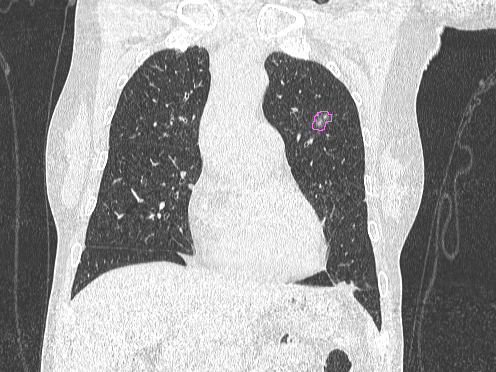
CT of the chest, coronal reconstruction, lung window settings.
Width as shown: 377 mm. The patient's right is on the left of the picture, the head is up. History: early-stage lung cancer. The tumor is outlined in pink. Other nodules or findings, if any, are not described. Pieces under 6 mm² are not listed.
Description: This plane shows a nodule in the left lung, surrounded by aerated lung, about 17 x 12 mm.
Impression: This is the known early-stage lung cancer.